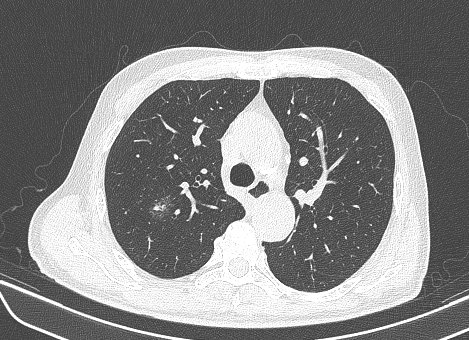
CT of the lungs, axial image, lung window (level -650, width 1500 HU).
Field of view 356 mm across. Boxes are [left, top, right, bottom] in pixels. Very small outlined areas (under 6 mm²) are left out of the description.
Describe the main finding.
A nodule is seen within the right lung, with aerated lung around it; it measures about 21 by 17 mm here. Suspicious for primary lung cancer.
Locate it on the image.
Position: [149, 196, 175, 218].